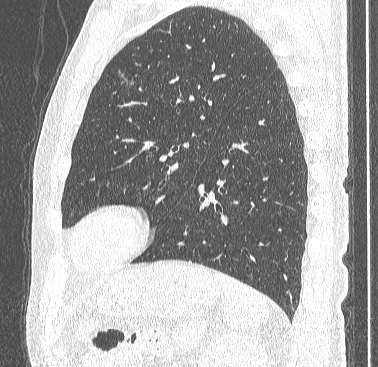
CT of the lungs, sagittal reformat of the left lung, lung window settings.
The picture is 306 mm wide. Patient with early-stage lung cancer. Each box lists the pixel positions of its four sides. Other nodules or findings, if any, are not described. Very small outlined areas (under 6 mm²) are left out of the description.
Description: There is a nodule within the upper left lung, with aerated lung around it, anteriorly, measuring about 15 by 9 mm on this plane. It lies within left=119, top=73, right=133, bottom=86.
Conclusion: In keeping with the known early-stage lung cancer.